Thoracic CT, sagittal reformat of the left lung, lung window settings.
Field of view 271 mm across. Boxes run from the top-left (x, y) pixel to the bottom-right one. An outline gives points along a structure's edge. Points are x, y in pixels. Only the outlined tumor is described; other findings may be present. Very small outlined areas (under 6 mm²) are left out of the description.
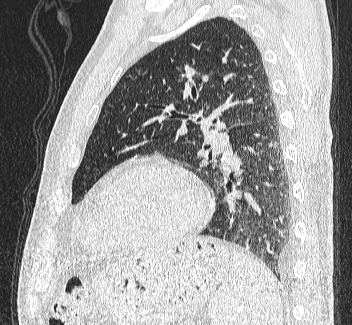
{"findings": "Two separate areas of tumor are outlined on this plane. The tumor lies in the upper left lung, surrounded by aerated lung. Part 1 measures about 17 x 9 mm. Part 2 measures about 6 by 4 mm.", "position": "Part 1. Its edge follows 186,66 190,66 190,68 194,70 193,74 193,78 195,81 194,85 191,85 187,81 185,73. Part 2. Location on the image: (196, 77) to (203, 81).", "impression": "Primary lung cancer should be considered."}